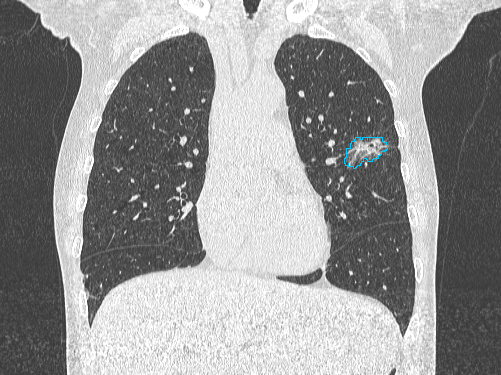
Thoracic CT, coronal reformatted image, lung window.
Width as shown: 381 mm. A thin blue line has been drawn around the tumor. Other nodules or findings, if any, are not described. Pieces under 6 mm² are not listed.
This plane shows a mass within the mid left lung, with aerated lung around it, about 34 x 21 mm. Concerning for primary lung cancer.